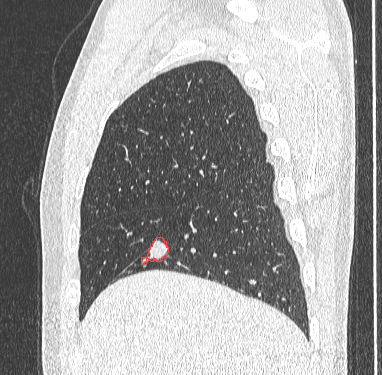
CT of the lungs, sagittal reformatted image through the right lung, lung window settings.
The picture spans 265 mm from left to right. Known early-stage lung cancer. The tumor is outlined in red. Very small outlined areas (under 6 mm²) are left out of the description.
Findings: Two separate areas of tumor are outlined on this plane. The tumor lies in the lower right lung, surrounded by aerated lung. Part 1 measures about 18 by 12 mm. Part 2 measures about 5 x 4 mm.
IMPRESSION: This is the known early-stage lung cancer.